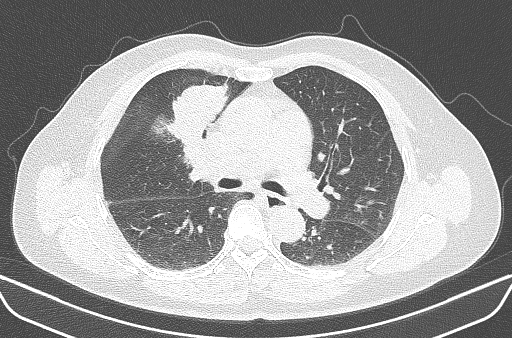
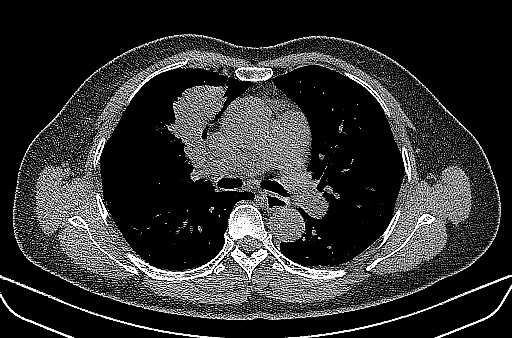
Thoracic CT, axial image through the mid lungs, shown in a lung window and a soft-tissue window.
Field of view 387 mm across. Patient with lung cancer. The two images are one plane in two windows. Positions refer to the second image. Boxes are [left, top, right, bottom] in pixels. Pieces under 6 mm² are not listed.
FINDINGS: There is a solid mass within the mid right lung, toward the front, measuring about 56 x 36 mm on this slice. It has a median density of about 30 HU. Position: [172, 84, 228, 139].
Summary: In keeping with the known lung cancer.